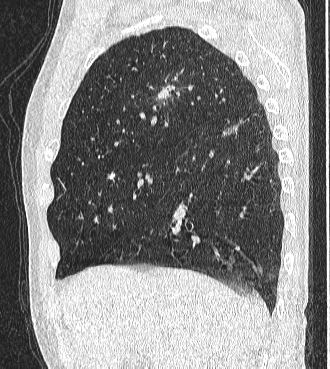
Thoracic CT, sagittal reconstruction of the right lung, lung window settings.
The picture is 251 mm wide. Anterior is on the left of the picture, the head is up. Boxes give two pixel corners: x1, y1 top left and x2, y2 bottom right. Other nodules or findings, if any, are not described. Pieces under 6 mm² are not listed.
This plane shows a lesion in the right lung, surrounded by aerated lung, about 1.7 x 1.0 cm. Position: x1=158 y1=84 x2=177 y2=99. Suspicious for primary lung cancer.